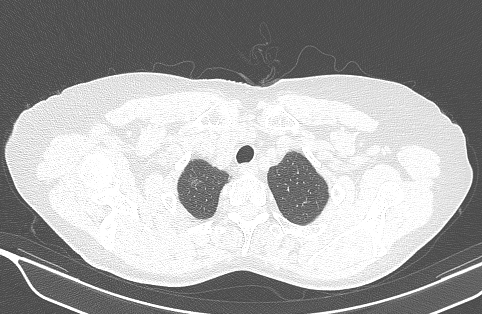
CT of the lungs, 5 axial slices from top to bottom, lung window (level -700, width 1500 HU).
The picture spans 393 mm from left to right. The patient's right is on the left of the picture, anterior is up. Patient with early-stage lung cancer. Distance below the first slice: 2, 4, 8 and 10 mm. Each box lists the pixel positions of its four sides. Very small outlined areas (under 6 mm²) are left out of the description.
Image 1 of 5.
There is a ground-glass nodule in the upper right lung, surrounded by aerated lung, measuring about 12 by 10 mm on this slice. It lies within left=189, top=177, right=201, bottom=190.
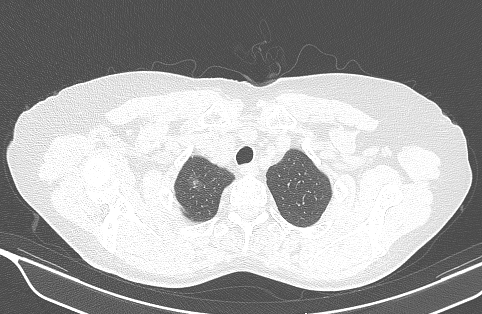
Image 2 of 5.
It measures about 17 by 12 mm on this slice.
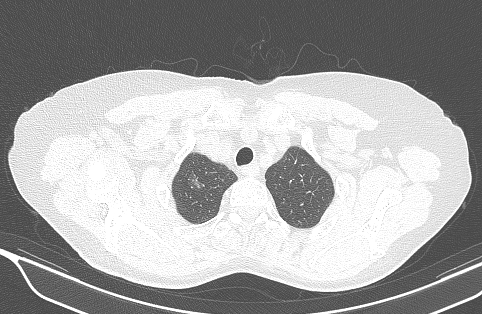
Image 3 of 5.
At this level it is about 18 by 12 mm.
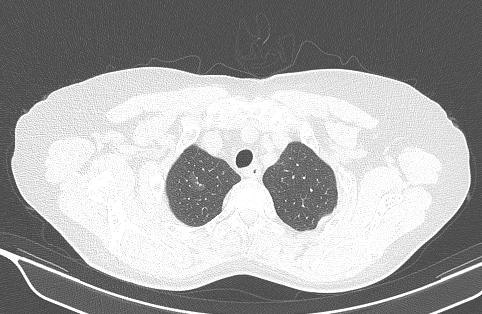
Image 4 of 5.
At this level it is about 16 by 11 mm.
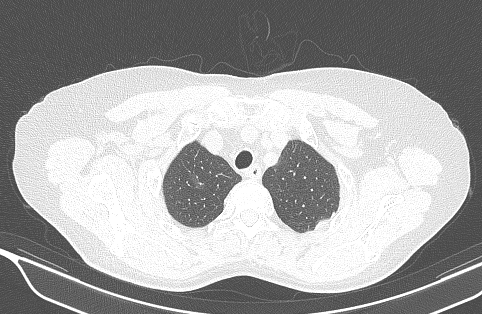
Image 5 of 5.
The ground-glass nodule measures about 1.5 x 1.0 cm here. It lies within left=191, top=174, right=205, bottom=190.
Summary: Ground-glass nodule measuring 18 by 12 mm on its widest slice and 15 mm from top to bottom, volume about 1.5 mL. In keeping with the known early-stage lung cancer.